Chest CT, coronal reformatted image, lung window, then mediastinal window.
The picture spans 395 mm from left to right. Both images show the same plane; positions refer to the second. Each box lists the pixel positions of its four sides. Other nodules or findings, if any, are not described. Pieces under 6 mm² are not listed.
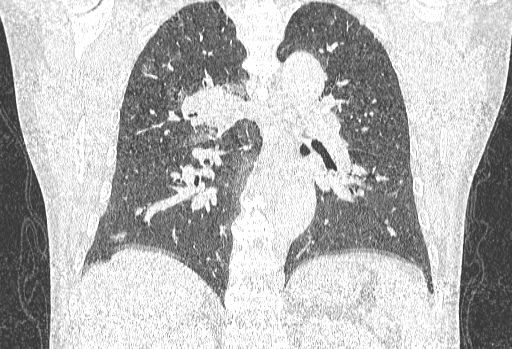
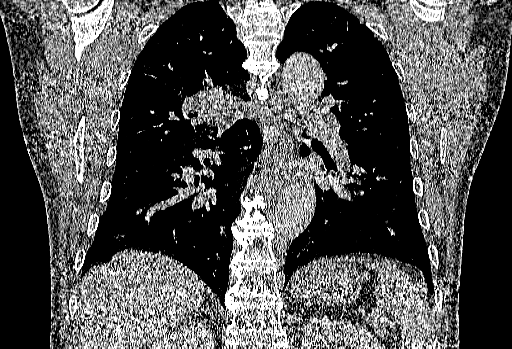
On this image: Solid mass in the right lung, about 4.5 x 4.3 cm in this plane. It has a median attenuation of about 30 HU. Its bounding box is left=182, top=82, right=236, bottom=129.
Conclusion: Suspicious for primary lung cancer.